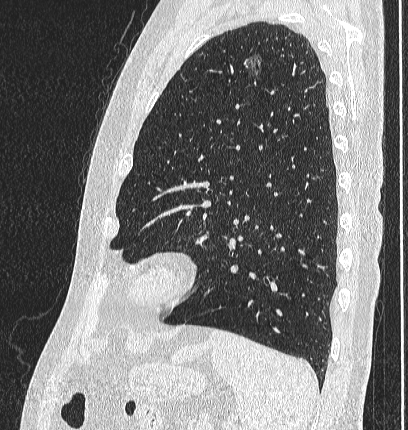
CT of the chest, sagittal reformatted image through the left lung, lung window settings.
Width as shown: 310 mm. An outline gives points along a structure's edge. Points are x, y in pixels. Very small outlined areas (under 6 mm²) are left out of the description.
Nodule in the upper left lung, surrounded by aerated lung, about 2.1 x 1.4 cm in this plane. Its edge follows 254,53 259,53 260,55 261,61 259,66 261,68 261,73 259,77 251,78 247,70 247,61 248,57 252,57. Primary lung cancer should be considered.